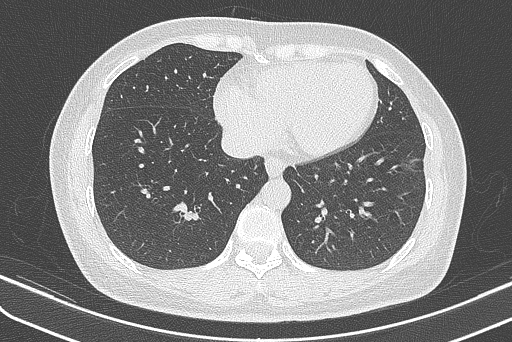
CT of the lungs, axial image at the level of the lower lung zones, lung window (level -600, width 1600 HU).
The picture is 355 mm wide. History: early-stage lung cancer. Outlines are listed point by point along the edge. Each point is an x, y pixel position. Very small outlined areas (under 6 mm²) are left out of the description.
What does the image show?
There is a nodule within the lower left lung, with aerated lung around it, measuring about 9 by 8 mm on this slice. This slice lies near the lower end of the tumor.
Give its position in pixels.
Its edge follows 409,161 411,163 409,164 412,167 416,167 416,170 413,170 412,172 407,171 405,165 408,165.